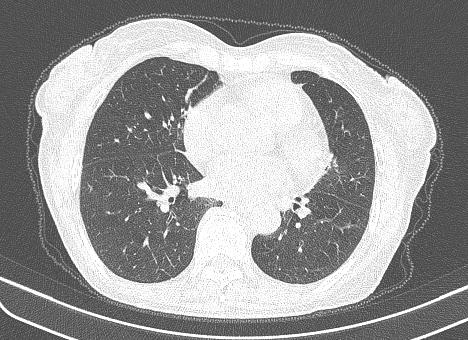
CT of the chest, axial slice, lung window.
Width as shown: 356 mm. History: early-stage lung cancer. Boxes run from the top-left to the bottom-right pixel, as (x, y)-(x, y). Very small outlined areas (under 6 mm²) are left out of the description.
A nodule is seen in the left lung; it measures about 5 x 5 mm here. This slice lies near the lower end of the tumor. Location on the image: (331, 161)-(336, 166).